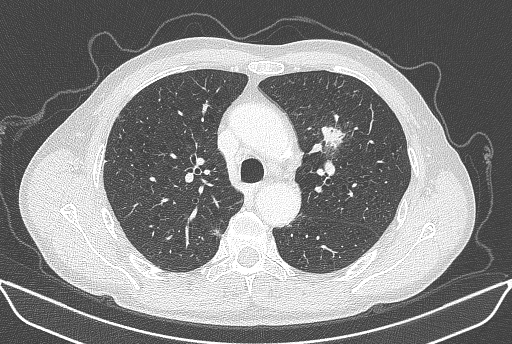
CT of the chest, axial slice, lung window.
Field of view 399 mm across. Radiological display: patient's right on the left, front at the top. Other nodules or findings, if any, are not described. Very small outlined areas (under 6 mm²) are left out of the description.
Description: There is a solid nodule within the left lung, with aerated lung around it, measuring about 21 by 17 mm on this slice.
Conclusion: Primary lung cancer should be considered.